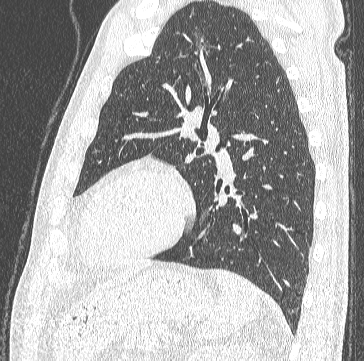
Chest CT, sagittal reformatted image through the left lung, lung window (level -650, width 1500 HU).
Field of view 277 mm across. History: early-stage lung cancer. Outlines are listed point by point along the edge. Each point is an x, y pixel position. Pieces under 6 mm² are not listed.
This plane shows a nodule within the upper left lung, with aerated lung around it, about 19 x 14 mm. Its outline runs through (200, 32) (204, 33) (207, 36) (209, 52) (204, 52) (203, 49) (202, 52) (197, 52) (196, 46) (194, 44) (193, 36) (195, 33). In keeping with the known early-stage lung cancer.